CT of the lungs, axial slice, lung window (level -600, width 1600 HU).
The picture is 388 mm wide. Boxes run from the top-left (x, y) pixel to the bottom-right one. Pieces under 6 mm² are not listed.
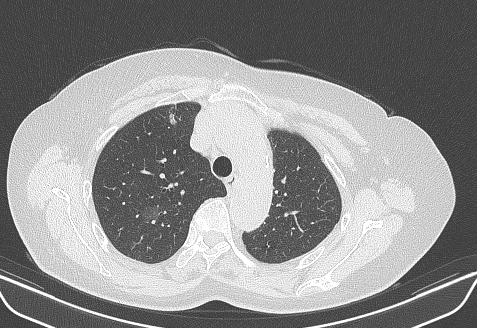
Lesion within the upper right lung, with aerated lung around it, toward the back, about 14 x 9 mm in this plane. This slice lies near the lower end of the tumor. It lies within (144, 211) to (160, 219).